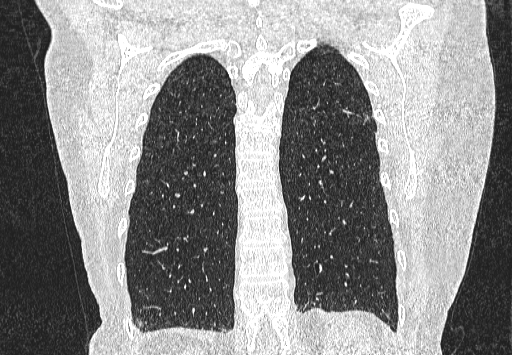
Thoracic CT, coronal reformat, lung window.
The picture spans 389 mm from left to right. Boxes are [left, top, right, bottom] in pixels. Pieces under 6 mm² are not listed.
Findings: Nodule in the left lung, about 13 by 10 mm in this plane. It lies within [359, 113, 373, 125].
Conclusion: Concerning for primary lung cancer.